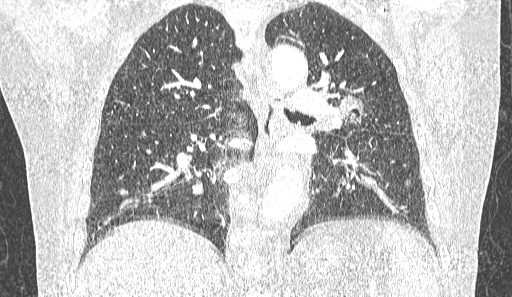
Thoracic CT, coronal reformatted image, lung window settings.
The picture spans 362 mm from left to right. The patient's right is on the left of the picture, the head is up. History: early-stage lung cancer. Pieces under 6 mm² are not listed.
This plane shows a solid nodule within the mid left lung, about 2.5 x 2.1 cm. This is the known early-stage lung cancer.